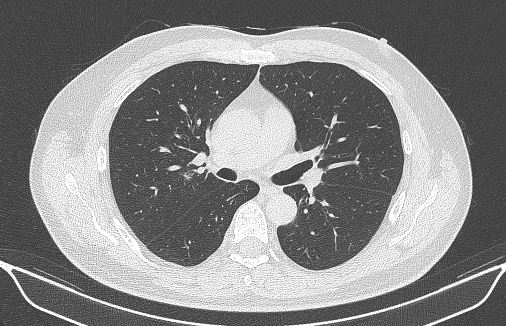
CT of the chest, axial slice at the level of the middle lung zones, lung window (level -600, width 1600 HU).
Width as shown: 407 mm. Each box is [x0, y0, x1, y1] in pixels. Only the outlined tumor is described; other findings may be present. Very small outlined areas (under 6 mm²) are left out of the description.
{"findings": "A nodule is seen within the mid right lung, with aerated lung around it; it measures about 12 by 11 mm here.", "position": "It lies within [180, 169, 194, 181].", "impression": "Suspicious for primary lung cancer."}